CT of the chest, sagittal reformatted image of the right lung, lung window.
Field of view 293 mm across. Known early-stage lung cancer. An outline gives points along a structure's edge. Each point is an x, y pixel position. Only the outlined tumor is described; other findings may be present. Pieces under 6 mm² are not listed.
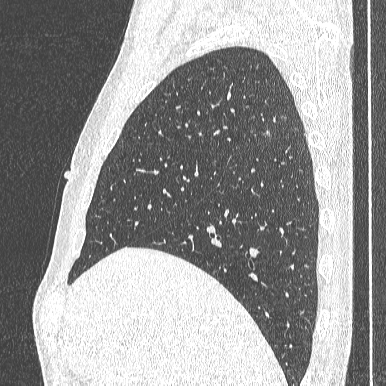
This plane shows a nodule within the right lung, with aerated lung around it, toward the back, about 12 by 5 mm. Only the margin of the tumor lies in this plane. Its outline runs through 267,126 270,126 271,128 269,140 267,139 266,132.